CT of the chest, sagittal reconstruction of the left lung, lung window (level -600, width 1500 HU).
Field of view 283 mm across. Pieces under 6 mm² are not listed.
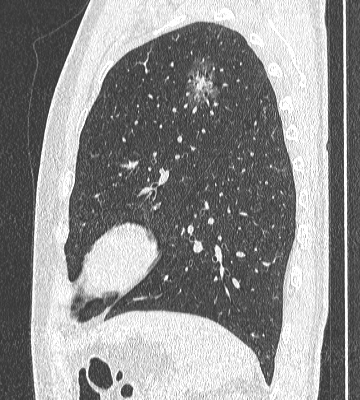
A mass is seen within the upper left lung, with aerated lung around it; it measures about 42 x 29 mm here. Primary lung cancer should be considered.